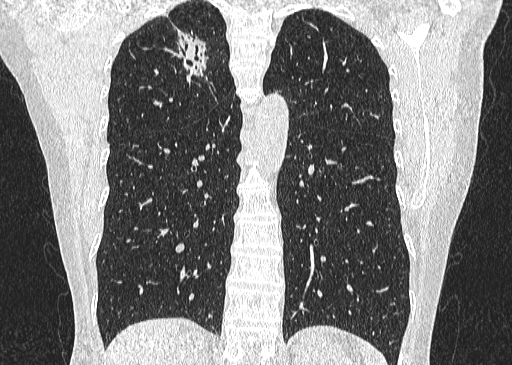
Thoracic CT, coronal reformatted image, lung window settings.
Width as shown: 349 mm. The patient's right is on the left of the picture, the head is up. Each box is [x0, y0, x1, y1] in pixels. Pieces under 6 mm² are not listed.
A solid nodule is seen in the upper right lung; it measures about 3.5 x 2.3 cm here. It lies within [176, 31, 206, 78]. Suspicious for primary lung cancer.